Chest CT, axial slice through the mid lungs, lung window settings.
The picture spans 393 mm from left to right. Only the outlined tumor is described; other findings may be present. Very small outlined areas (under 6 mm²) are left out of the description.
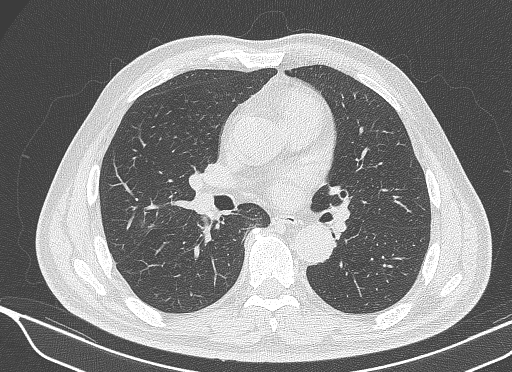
On this image: Nodule in the mid right lung, surrounded by aerated lung, about 22 x 12 mm in this plane.
Summary: Suspicious for primary lung cancer.